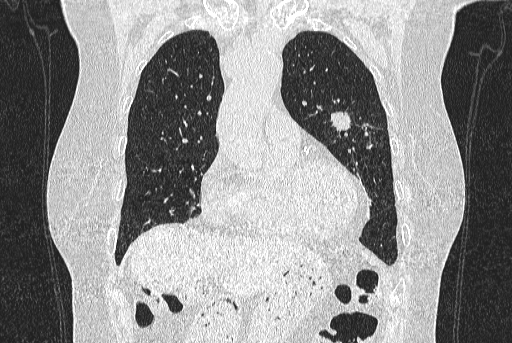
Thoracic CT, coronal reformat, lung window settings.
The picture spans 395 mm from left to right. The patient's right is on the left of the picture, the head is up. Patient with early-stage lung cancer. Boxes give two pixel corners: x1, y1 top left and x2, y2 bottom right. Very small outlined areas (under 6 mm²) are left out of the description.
- Findings: Solid nodule in the mid left lung, surrounded by aerated lung, about 21 by 17 mm in this plane.
- Position: Its bounding box is x1=331 y1=109 x2=350 y2=131.
- Impression: In keeping with the known early-stage lung cancer.